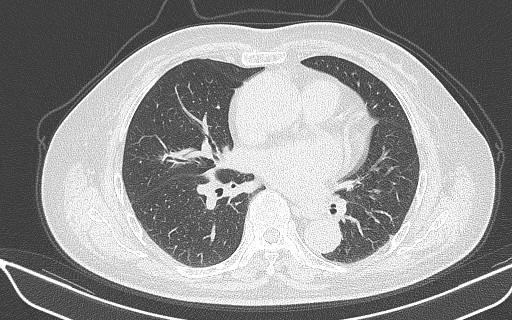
CT of the chest, series of 4 axial images, cranial to caudal, lung window.
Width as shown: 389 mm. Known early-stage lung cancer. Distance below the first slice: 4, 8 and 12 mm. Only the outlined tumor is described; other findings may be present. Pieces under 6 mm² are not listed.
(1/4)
This slice shows a nodule within the mid right lung, with aerated lung around it, about 25 by 17 mm.
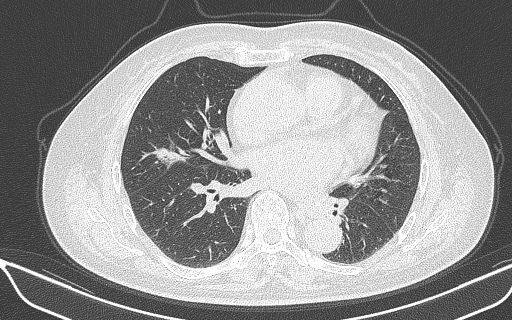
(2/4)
There is a nodule within the right lung, with aerated lung around it, measuring about 2.8 x 1.8 cm on this slice.
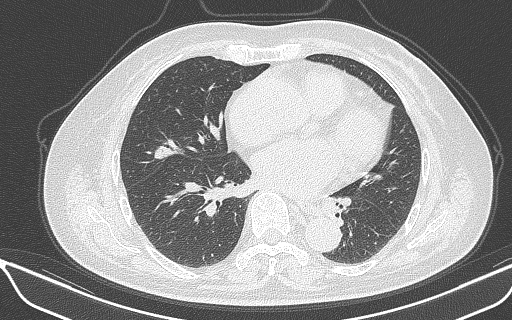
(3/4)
The nodule measures about 2.3 x 1.8 cm here.
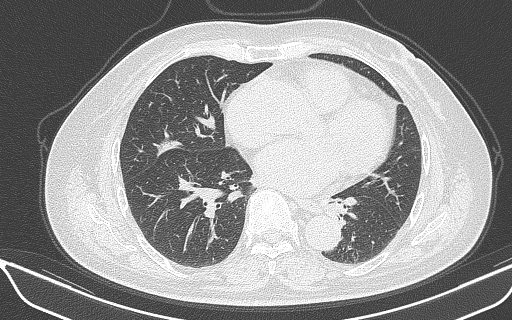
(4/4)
At this level it is about 22 by 13 mm.
Impression: The nodule measures 28 by 18 mm at its widest and spans 25 mm craniocaudally. In keeping with the known early-stage lung cancer.